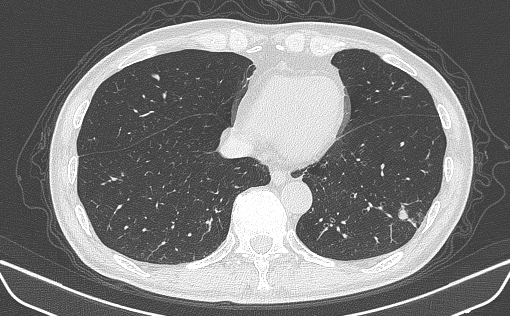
Thoracic CT, 5 axial slices from top to bottom, lung window.
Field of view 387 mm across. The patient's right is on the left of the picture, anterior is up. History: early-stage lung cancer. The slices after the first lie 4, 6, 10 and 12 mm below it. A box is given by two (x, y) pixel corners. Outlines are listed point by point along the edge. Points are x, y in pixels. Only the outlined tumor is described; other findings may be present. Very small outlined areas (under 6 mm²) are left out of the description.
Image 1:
A nodule is seen in the lower left lung, surrounded by aerated lung, toward the back; it measures about 1.7 x 1.1 cm here. Its outline runs through (401, 207) (404, 207) (406, 210) (409, 211) (408, 216) (409, 217) (413, 217) (415, 219) (415, 222) (413, 224) (411, 224) (407, 220) (408, 218) (407, 217) (404, 219) (401, 219) (397, 216) (398, 210).
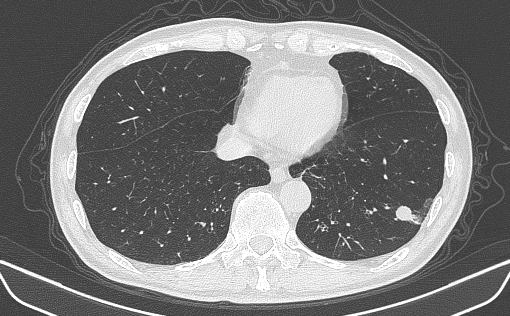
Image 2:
It measures about 22 x 12 mm on this slice. Its bounding box is (396, 205)-(422, 224).
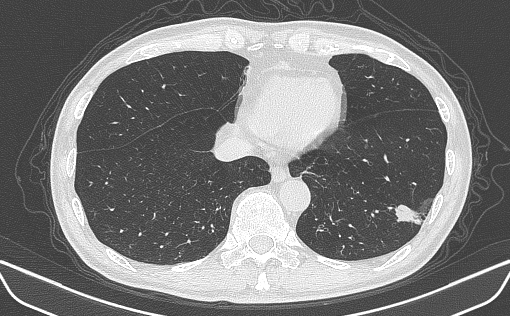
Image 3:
There is a nodule in the lower left lung, toward the back, measuring about 2.4 x 1.5 cm on this slice. Its bounding box is (395, 204)-(423, 225).
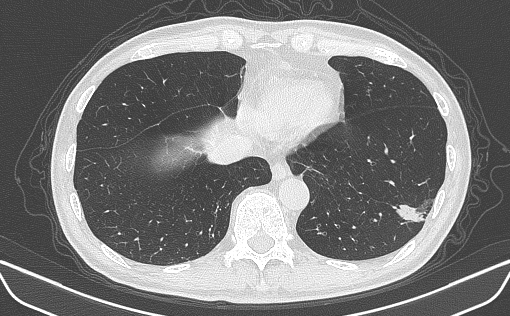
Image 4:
A nodule is seen within the lower left lung, with aerated lung around it, toward the back; it measures about 22 by 12 mm here. Position: (396, 203)-(423, 222).
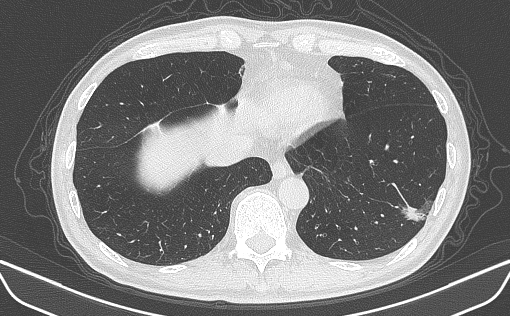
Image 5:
At this level it is about 21 by 12 mm. Location on the image: (397, 205)-(422, 221).
Impression: The nodule measures 24 x 15 mm at its widest and spans 20 mm craniocaudally. In keeping with the known early-stage lung cancer.